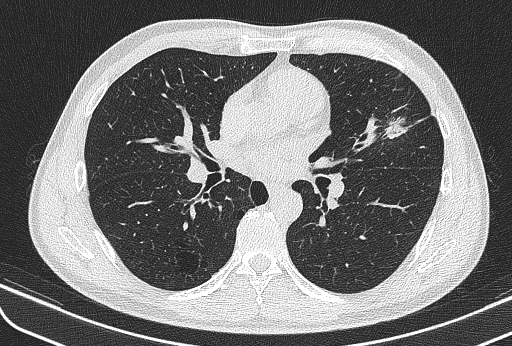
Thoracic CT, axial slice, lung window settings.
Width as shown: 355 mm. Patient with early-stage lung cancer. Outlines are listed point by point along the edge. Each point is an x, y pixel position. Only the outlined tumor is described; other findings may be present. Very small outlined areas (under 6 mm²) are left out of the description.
A lesion is seen within the mid left lung, with aerated lung around it; it measures about 2.0 x 1.6 cm here. Its edge follows (391, 115) (393, 115) (396, 119) (399, 116) (405, 116) (408, 119) (406, 132) (394, 138) (388, 137) (385, 131) (387, 129) (385, 123). This is the known early-stage lung cancer.